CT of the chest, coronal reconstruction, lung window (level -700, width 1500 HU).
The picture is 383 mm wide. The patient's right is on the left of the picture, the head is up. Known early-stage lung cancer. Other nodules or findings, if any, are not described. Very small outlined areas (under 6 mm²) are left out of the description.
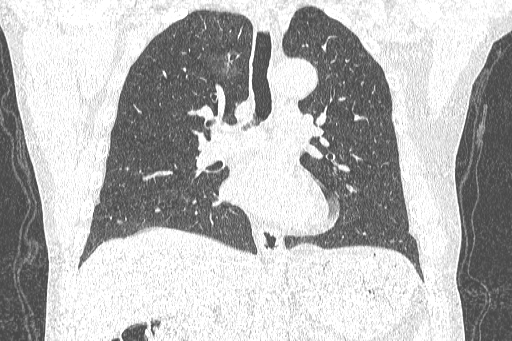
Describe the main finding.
There is a pure ground-glass nodule in the upper right lung, measuring about 25 x 21 mm on this plane. This is the known early-stage lung cancer.